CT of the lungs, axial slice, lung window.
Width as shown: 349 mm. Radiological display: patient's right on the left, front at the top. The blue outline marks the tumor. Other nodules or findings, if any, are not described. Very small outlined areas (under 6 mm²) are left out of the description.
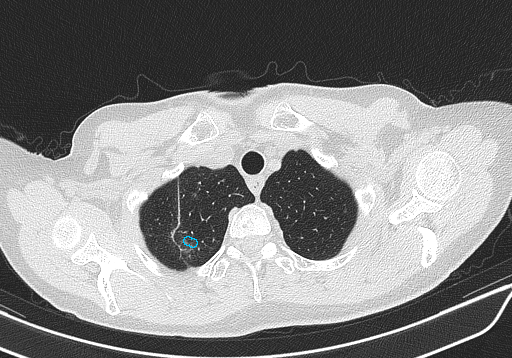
- Findings: A nodule is seen within the upper right lung, with aerated lung around it, toward the back; it measures about 9 x 6 mm here. This slice lies near the upper end of the tumor.